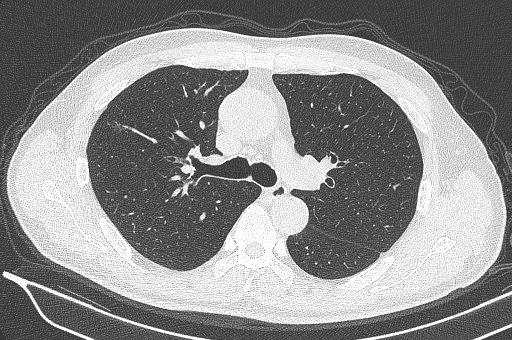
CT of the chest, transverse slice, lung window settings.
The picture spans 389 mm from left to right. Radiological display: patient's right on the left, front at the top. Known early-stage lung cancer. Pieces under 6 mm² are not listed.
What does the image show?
This slice shows a nodule in the right lung, surrounded by aerated lung, toward the front, about 16 by 9 mm. The tumor is larger on the slices below.